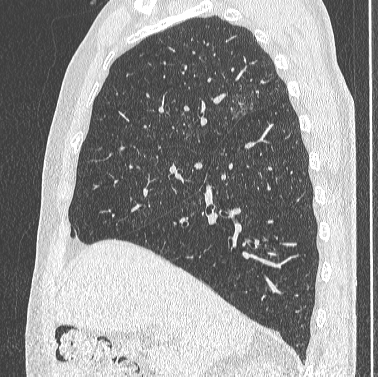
CT of the lungs, sagittal reformatted image through the right lung, lung window.
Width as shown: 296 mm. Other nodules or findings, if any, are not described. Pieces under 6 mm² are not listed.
Nodule in the right lung, surrounded by aerated lung, posteriorly, about 2.1 x 2.0 cm in this plane. Suspicious for primary lung cancer.